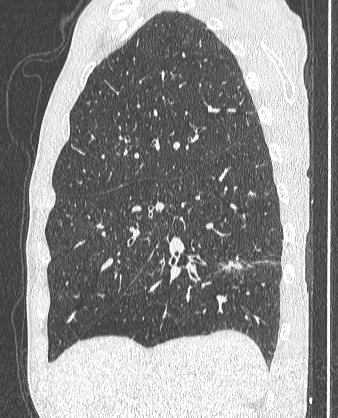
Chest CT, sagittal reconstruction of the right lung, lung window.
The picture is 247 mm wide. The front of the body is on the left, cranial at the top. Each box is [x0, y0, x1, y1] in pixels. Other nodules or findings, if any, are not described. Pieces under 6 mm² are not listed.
On this image: There is a lesion in the lower right lung, surrounded by aerated lung, toward the back, measuring about 24 x 14 mm on this plane. Location on the image: [220, 255, 251, 271].
Summary: Concerning for primary lung cancer.